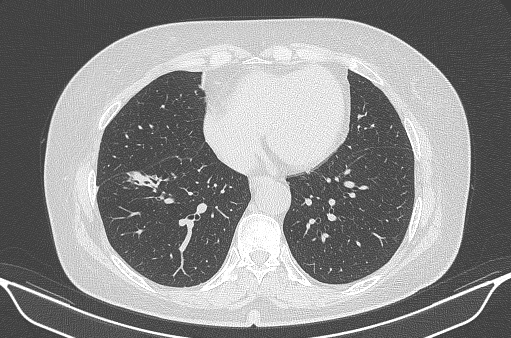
CT of the lungs, transverse slice, lung window.
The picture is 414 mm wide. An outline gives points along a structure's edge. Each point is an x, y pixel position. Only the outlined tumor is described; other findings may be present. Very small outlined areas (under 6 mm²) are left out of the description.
{"findings": "Nodule within the lower right lung, with aerated lung around it, about 3.0 x 1.3 cm in this plane.", "position": "Its outline runs through (129, 170) (131, 171) (138, 170) (143, 173) (148, 174) (150, 177) (154, 175) (159, 179) (161, 184) (160, 186) (155, 189) (149, 189) (138, 183) (130, 182) (128, 181) (127, 179) (128, 177) (126, 174) (127, 171).", "impression": "Suspicious for primary lung cancer."}